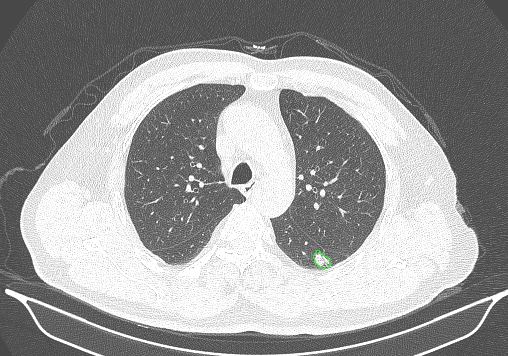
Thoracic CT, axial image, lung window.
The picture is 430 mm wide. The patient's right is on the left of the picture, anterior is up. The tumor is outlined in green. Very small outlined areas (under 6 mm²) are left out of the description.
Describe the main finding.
This slice shows a solid nodule within the left lung, posteriorly, about 1.7 x 1.1 cm. Primary lung cancer should be considered.